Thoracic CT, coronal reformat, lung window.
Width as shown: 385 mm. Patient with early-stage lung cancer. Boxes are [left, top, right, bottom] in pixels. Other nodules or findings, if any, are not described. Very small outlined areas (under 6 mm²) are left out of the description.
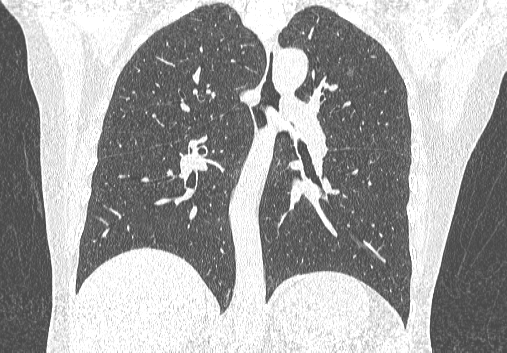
{"findings": "Nodule in the upper left lung, surrounded by aerated lung, about 12 by 8 mm in this plane.", "position": "[347, 62, 357, 77].", "impression": "This is the known early-stage lung cancer."}